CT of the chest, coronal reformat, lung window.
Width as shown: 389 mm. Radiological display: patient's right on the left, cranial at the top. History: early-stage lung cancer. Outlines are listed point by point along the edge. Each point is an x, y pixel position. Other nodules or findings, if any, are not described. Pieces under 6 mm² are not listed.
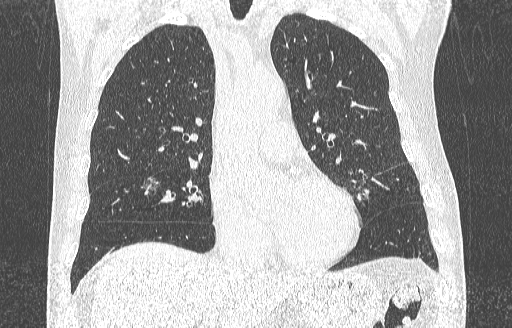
Description: A nodule is seen within the right lung, with aerated lung around it; it measures about 1.7 x 1.2 cm here. Outline: (148, 176) (155, 176) (155, 178) (157, 179) (157, 187) (155, 190) (149, 190) (147, 194) (144, 195) (140, 187).
IMPRESSION: In keeping with the known early-stage lung cancer.